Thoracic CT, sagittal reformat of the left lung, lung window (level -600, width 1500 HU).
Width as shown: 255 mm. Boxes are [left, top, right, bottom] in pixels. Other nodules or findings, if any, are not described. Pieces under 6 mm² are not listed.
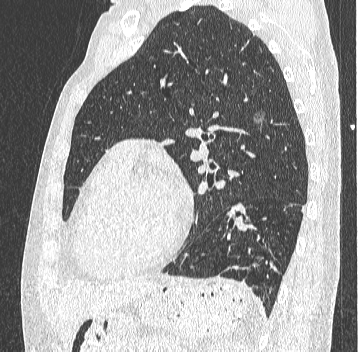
Description: This plane shows a nodule in the left lung, surrounded by aerated lung, toward the back, about 14 x 11 mm. Position: [253, 110, 267, 127].
Impression: Primary lung cancer should be considered.